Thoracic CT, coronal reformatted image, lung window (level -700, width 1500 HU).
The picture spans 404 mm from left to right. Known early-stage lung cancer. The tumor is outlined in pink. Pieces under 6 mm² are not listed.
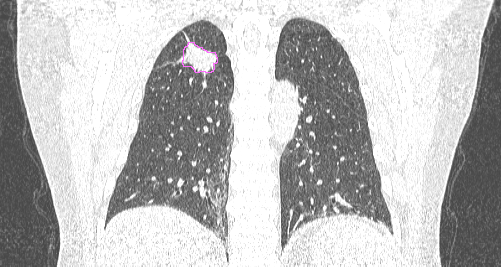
On this image: Solid lesion in the upper right lung, about 29 by 26 mm in this plane.
Summary: This is the known early-stage lung cancer.